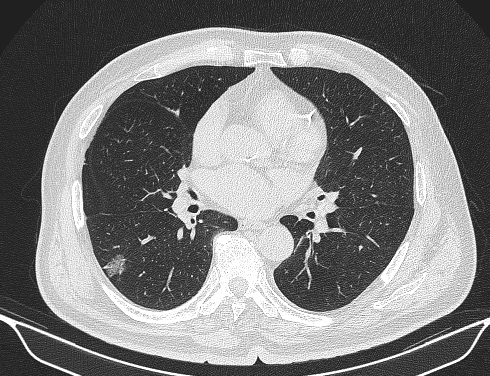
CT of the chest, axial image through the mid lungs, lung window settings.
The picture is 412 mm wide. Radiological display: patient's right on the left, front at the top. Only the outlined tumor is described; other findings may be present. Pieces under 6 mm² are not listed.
FINDINGS: This slice shows a lesion in the mid right lung, posteriorly, about 24 by 18 mm.
Impression: Concerning for primary lung cancer.